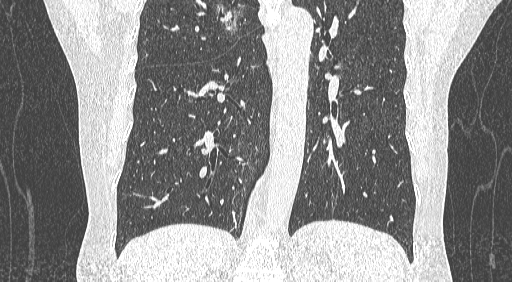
Chest CT, coronal reformatted image, lung window.
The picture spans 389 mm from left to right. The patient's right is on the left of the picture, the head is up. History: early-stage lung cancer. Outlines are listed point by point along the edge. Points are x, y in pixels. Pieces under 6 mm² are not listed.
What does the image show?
Lesion within the right lung, about 29 by 28 mm in this plane. This is the known early-stage lung cancer.
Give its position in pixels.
Outline: 227,1 233,1 235,4 236,3 249,4 249,7 242,14 242,17 239,18 234,28 235,35 233,37 227,31 226,27 221,27 220,18 222,16 222,13 218,12 217,8 215,7 215,4 218,3 226,4.